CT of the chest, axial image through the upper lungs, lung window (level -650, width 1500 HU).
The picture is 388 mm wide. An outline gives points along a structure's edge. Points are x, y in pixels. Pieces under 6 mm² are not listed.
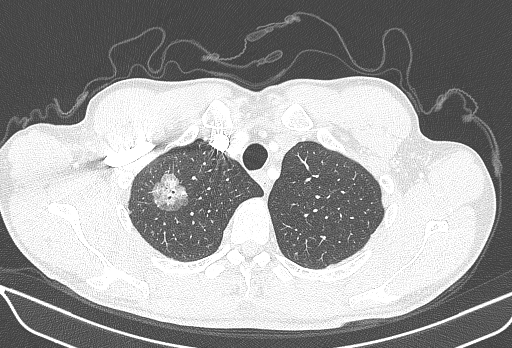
There is a mass within the upper right lung, with aerated lung around it, measuring about 31 by 28 mm on this slice. Its outline runs through 167,173 173,174 179,183 185,186 187,193 187,201 184,207 178,210 175,210 173,212 166,212 155,208 153,206 153,197 151,195 152,187 156,182 160,180 162,176 164,176. Primary lung cancer should be considered.